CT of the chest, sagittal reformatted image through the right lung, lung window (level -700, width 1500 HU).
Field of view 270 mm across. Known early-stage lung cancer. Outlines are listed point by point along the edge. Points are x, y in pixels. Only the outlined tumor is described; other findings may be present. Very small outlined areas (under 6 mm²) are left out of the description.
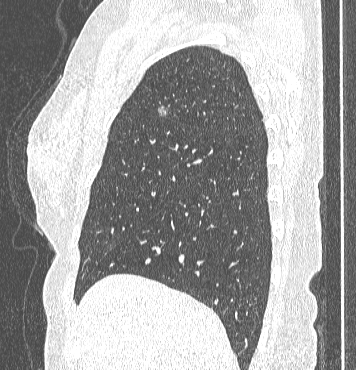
This plane shows a nodule within the right lung, with aerated lung around it, about 11 x 10 mm. Its edge follows 166,104 168,105 168,112 165,116 162,116 157,111 157,108 160,105. This is the known early-stage lung cancer.